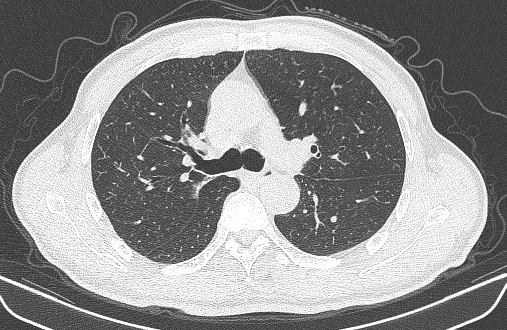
CT of the chest, axial slice, lung window settings.
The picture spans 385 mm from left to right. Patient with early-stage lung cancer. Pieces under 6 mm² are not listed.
{"findings": "A nodule is seen within the mid right lung; it measures about 2.4 x 1.2 cm here.", "impression": "This is the known early-stage lung cancer."}